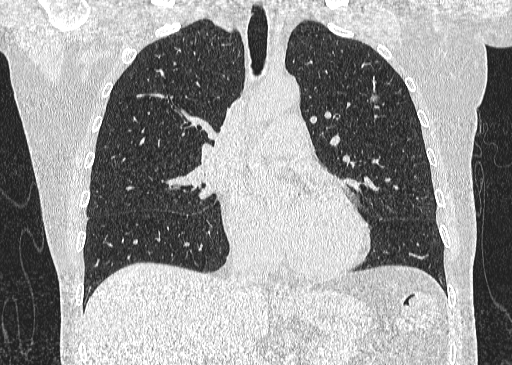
CT of the chest, coronal reconstruction, lung window settings.
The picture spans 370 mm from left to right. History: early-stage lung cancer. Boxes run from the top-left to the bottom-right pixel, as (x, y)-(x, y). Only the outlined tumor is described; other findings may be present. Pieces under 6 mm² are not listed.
Findings: Nodule in the left lung, surrounded by aerated lung, about 6 by 4 mm in this plane. This plane passes near the tumor's edge. Its bounding box is (373, 95)-(378, 101).